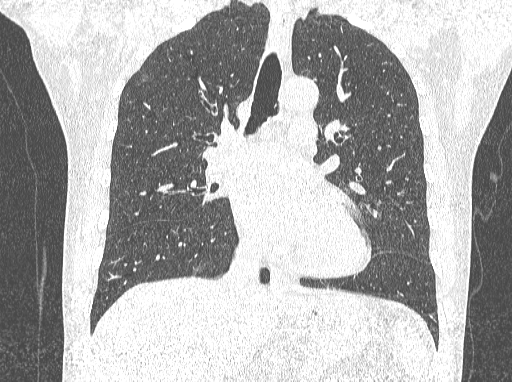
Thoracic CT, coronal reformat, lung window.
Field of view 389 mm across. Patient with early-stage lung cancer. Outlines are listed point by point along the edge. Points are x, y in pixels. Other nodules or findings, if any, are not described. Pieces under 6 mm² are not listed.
On this image: This plane shows a nodule in the upper right lung, surrounded by aerated lung, about 13 by 12 mm. Its outline runs through 143,70 154,70 155,71 154,81 149,81 146,83 144,81 144,76 142,74.
Impression: This is the known early-stage lung cancer.